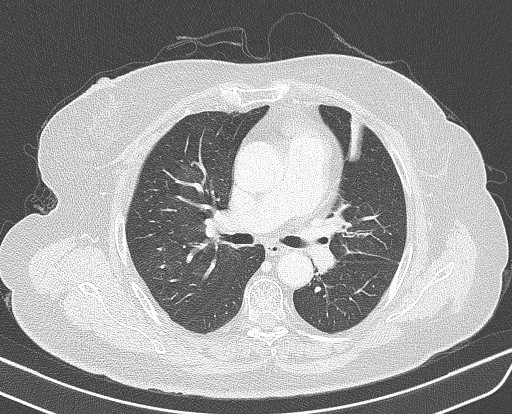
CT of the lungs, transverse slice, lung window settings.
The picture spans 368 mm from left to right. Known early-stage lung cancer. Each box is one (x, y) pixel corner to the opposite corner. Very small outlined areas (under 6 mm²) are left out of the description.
- Findings: This slice shows a lesion within the mid left lung, about 13 x 6 mm. This slice lies near the lower end of the tumor.
- Position: Its bounding box is (338, 204) to (346, 220).